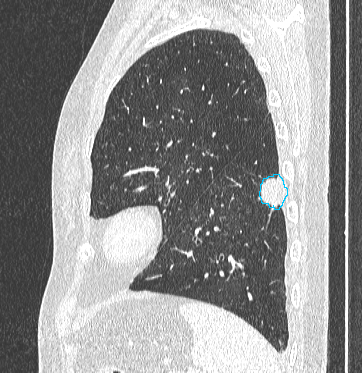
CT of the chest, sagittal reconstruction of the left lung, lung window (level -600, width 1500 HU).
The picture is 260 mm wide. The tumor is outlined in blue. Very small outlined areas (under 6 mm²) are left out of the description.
Description: There is a solid lesion in the mid left lung, toward the back, measuring about 25 by 20 mm on this plane.
IMPRESSION: Primary lung cancer should be considered.